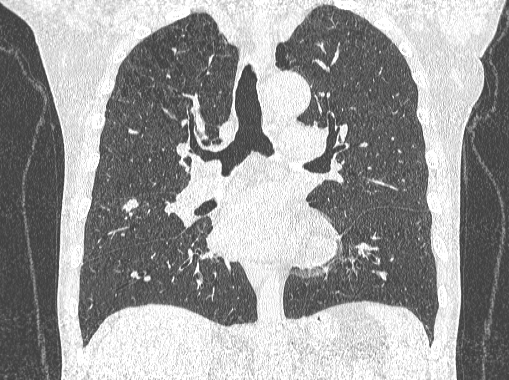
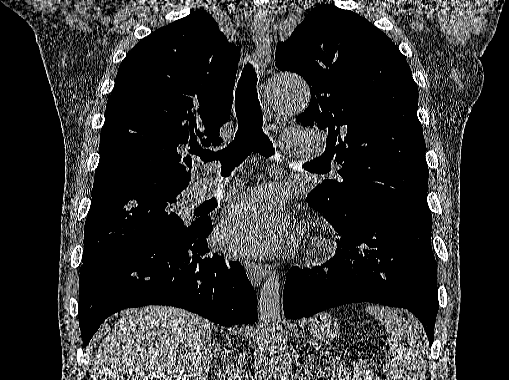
Thoracic CT, coronal reconstruction, lung window, then mediastinal window.
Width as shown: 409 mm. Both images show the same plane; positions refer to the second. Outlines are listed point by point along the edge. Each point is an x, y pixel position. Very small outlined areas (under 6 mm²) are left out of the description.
Solid nodule in the right lung, surrounded by aerated lung, about 14 x 11 mm in this plane. Its outline runs through 130,198 137,199 138,203 136,210 134,207 133,210 131,211 131,213 129,211 124,210 124,203 128,202. Primary lung cancer should be considered.